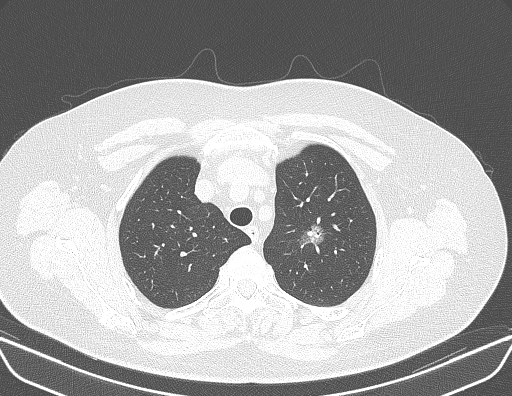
Chest CT, axial slice at the level of the upper lung zones, lung window.
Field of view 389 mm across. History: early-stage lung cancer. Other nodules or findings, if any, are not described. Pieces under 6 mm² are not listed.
FINDINGS: A nodule is seen in the upper left lung, surrounded by aerated lung; it measures about 24 by 19 mm here.
Summary: In keeping with the known early-stage lung cancer.